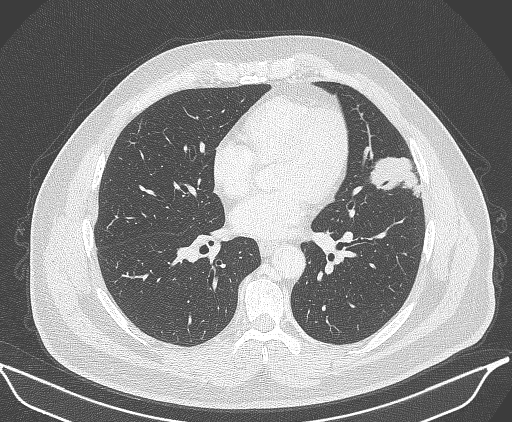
Thoracic CT, 4 axial slices from top to bottom, lung window (level -600, width 1600 HU).
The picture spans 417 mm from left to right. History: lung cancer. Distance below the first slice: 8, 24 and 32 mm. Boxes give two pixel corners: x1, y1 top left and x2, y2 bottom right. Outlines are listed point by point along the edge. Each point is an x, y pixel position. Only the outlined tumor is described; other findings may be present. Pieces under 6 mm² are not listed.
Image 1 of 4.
Solid mass in the mid left lung, about 43 by 36 mm in this plane. It lies within x1=371 y1=156 x2=419 y2=192.
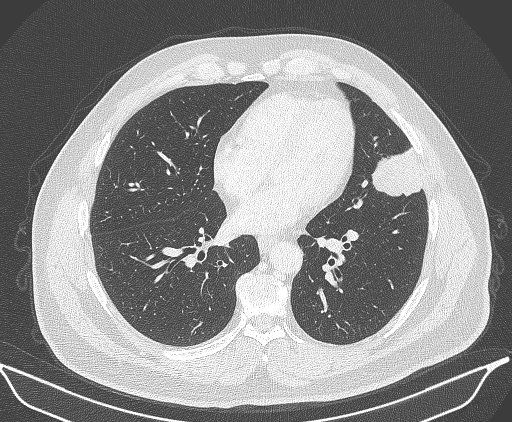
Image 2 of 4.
A solid mass is seen in the left lung; it measures about 45 x 44 mm here. Its bounding box is x1=370 y1=148 x2=423 y2=198.
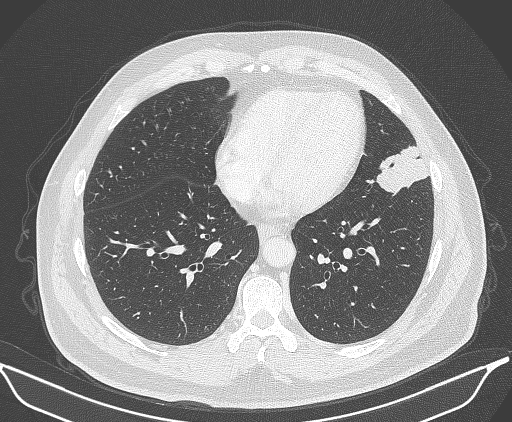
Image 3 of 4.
At this level it is about 46 by 35 mm. Its bounding box is x1=376 y1=146 x2=430 y2=192.
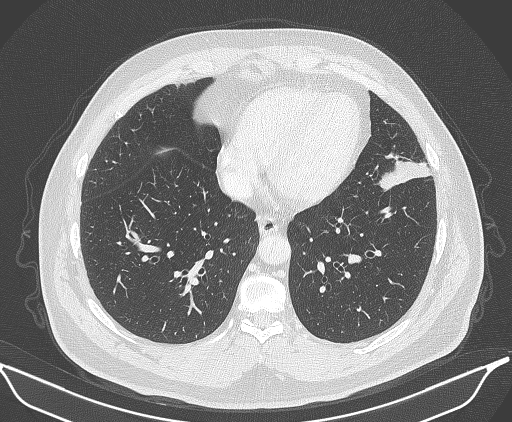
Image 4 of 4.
Mass in the lower left lung, surrounded by aerated lung, about 4.4 x 2.4 cm in this plane. Outline: 398,159 401,160 403,164 408,161 413,163 421,162 426,166 429,172 421,179 410,179 401,183 396,182 392,187 385,191 377,181 382,179 381,176 385,172 390,176 395,173 394,170 398,166 396,164 396,160.
Conclusion: The solid mass measures 45 x 44 mm at its widest and spans 47 mm craniocaudally. In keeping with the known lung cancer.